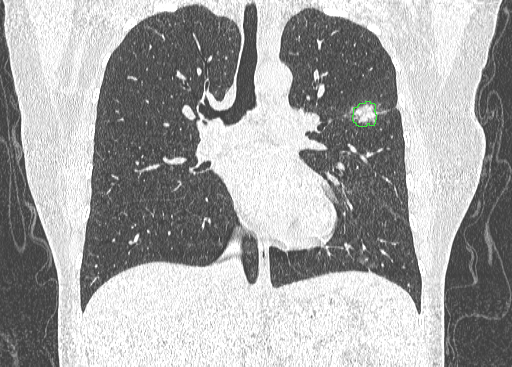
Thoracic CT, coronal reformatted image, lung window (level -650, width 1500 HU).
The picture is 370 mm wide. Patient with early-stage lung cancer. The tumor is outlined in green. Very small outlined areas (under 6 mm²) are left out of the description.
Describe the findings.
A nodule is seen within the left lung, with aerated lung around it; it measures about 19 x 18 mm here. In keeping with the known early-stage lung cancer.